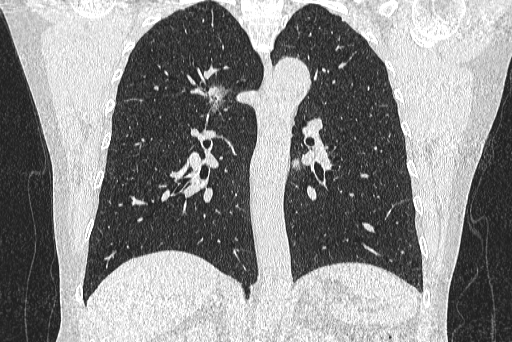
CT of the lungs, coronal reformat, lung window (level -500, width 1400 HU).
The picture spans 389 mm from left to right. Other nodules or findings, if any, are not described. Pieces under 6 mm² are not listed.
Nodule in the right lung, about 27 by 21 mm in this plane. Suspicious for primary lung cancer.